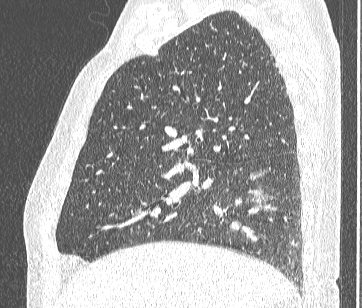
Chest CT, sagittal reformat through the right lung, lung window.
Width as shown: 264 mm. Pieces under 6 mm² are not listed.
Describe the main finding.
This plane shows a nodule within the lower right lung, with aerated lung around it, toward the back, about 16 by 14 mm. Suspicious for primary lung cancer.